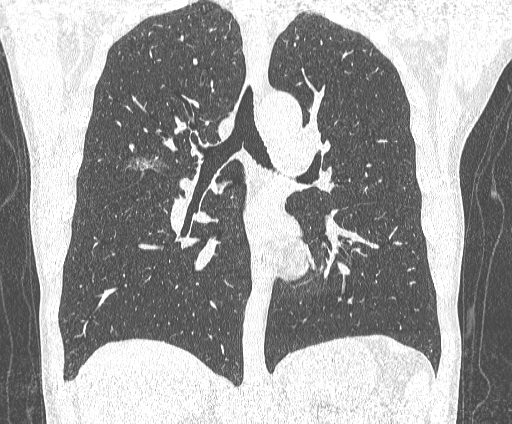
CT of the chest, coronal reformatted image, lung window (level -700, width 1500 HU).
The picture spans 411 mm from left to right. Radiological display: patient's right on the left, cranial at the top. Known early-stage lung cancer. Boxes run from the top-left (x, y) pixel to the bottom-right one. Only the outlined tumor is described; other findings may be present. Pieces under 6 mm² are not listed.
Mass within the mid right lung, with aerated lung around it, about 32 x 14 mm in this plane. Position: (127, 156) to (166, 170). This is the known early-stage lung cancer.